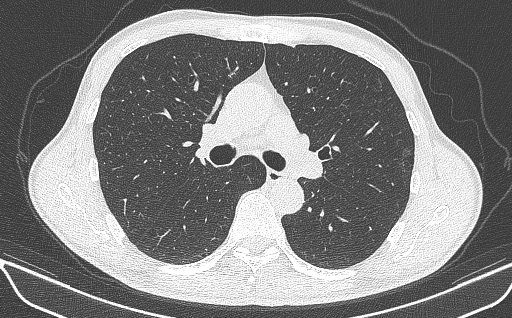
Thoracic CT, axial slice, lung window settings.
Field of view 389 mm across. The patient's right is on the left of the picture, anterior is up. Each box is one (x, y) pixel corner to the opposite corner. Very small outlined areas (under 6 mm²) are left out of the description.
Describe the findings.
There is a nodule within the mid left lung, with aerated lung around it, measuring about 12 x 7 mm on this slice. The tumor is larger on the slices below.
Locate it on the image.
It lies within (401, 149) to (409, 164).